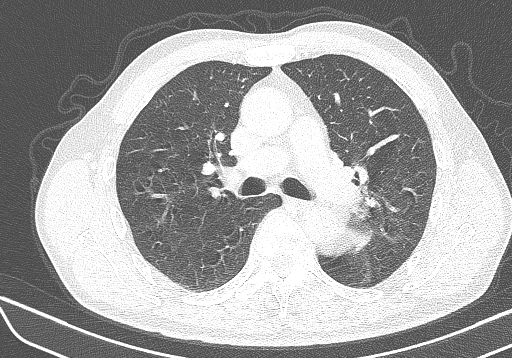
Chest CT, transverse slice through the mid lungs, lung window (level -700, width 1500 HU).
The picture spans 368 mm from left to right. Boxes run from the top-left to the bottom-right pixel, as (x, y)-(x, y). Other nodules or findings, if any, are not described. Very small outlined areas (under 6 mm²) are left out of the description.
Two separate areas of tumor are outlined on this slice. The tumor lies in the mid left lung, posteriorly. Part 1 measures about 3.3 x 1.6 cm. Part 2 measures about 6 x 6 mm. The tumor is larger on the slices below. Part 1. Location on the image: (339, 208)-(366, 248). Part 2. Position: (359, 212)-(366, 218).